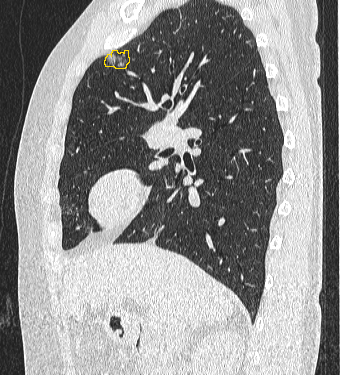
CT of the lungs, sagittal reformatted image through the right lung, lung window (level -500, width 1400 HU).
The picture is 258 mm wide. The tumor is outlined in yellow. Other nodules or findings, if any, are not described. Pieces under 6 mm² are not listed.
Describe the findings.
A nodule is seen within the upper right lung, toward the front; it measures about 2.0 x 1.6 cm here. Primary lung cancer should be considered.